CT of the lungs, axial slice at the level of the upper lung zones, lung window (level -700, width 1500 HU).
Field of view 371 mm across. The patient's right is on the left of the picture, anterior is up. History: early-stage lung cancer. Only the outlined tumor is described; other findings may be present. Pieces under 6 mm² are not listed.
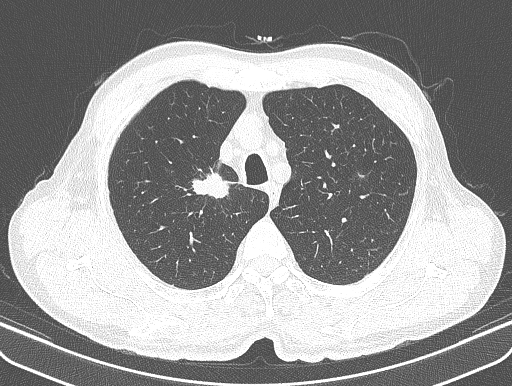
FINDINGS: A solid nodule is seen within the upper right lung; it measures about 2.7 x 2.0 cm here.
IMPRESSION: This is the known early-stage lung cancer.